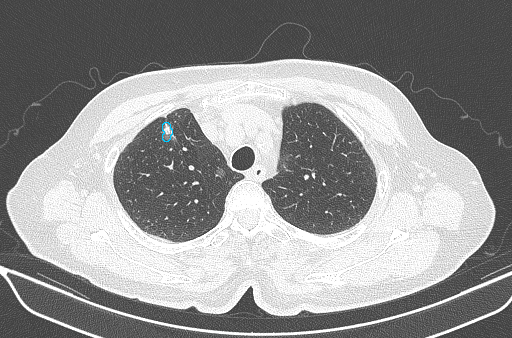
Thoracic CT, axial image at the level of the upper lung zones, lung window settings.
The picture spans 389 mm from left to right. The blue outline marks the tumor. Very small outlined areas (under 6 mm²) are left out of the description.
Description: There is a nodule within the upper right lung, with aerated lung around it, toward the front, measuring about 14 by 8 mm on this slice. This slice lies near the upper end of the tumor.